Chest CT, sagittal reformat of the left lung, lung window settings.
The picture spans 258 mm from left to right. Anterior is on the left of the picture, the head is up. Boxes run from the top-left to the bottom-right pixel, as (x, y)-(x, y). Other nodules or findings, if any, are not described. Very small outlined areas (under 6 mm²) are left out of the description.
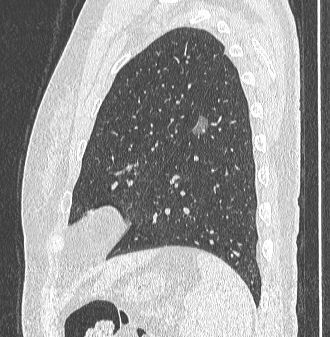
{"findings": "There is a nodule within the mid left lung, with aerated lung around it, measuring about 20 x 12 mm on this plane.", "position": "(193, 114)-(208, 137).", "impression": "Suspicious for primary lung cancer."}